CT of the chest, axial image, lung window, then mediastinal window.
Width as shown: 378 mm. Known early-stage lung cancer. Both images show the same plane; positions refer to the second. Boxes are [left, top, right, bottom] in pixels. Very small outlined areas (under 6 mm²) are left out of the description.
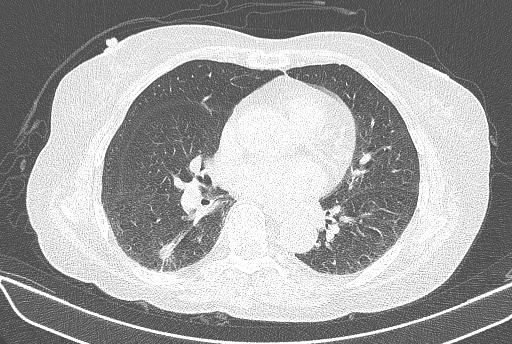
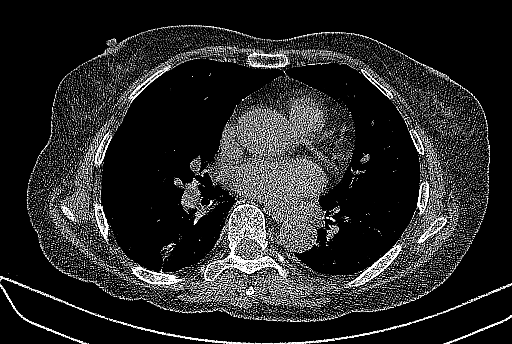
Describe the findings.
Solid nodule within the mid right lung, with aerated lung around it, toward the back, about 1.3 x 1.0 cm in this plane. This is the known early-stage lung cancer.
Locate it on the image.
Its bounding box is [158, 244, 173, 260].